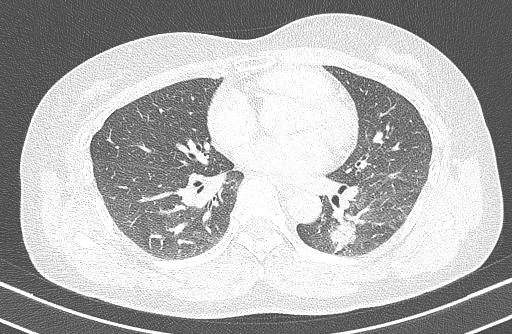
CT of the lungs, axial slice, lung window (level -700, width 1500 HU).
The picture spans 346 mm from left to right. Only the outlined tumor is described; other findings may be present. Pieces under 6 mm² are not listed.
Description: A lesion is seen in the left lung, toward the back; it measures about 20 x 19 mm here.
Impression: Primary lung cancer should be considered.